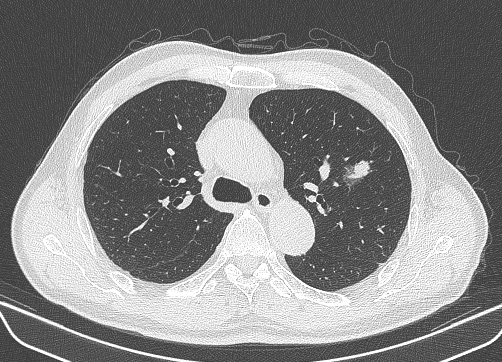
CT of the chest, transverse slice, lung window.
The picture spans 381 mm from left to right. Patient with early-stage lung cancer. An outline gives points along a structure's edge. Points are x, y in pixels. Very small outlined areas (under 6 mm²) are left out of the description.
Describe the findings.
Nodule within the left lung, with aerated lung around it, about 24 by 19 mm in this plane. In keeping with the known early-stage lung cancer.
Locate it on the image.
Outline: 362,160 365,160 368,164 369,167 367,170 368,176 364,181 361,182 357,181 352,186 350,186 345,181 343,176 346,171 345,168 347,166 351,167 355,163 357,164 359,161.